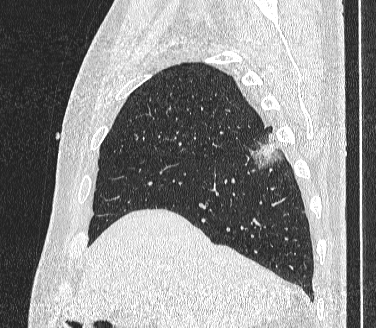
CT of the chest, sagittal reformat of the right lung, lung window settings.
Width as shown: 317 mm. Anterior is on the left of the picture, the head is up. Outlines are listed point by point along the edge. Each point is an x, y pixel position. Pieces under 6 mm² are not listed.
Description: This plane shows a mass in the mid right lung, toward the back, about 30 by 28 mm. Its edge follows 263,139 269,139 270,140 274,139 276,140 278,150 282,152 281,158 278,160 278,162 273,165 273,168 269,170 257,169 256,164 254,163 254,158 251,156 250,153 250,147 253,146 257,141 260,141.
IMPRESSION: Concerning for primary lung cancer.